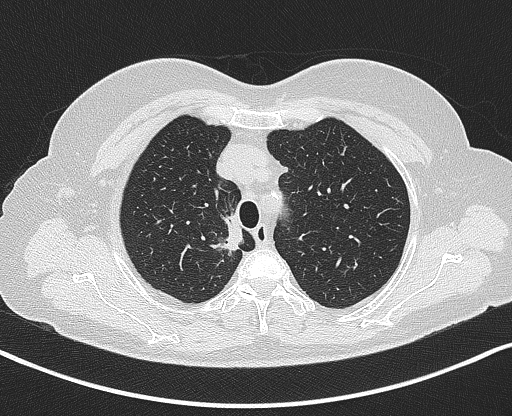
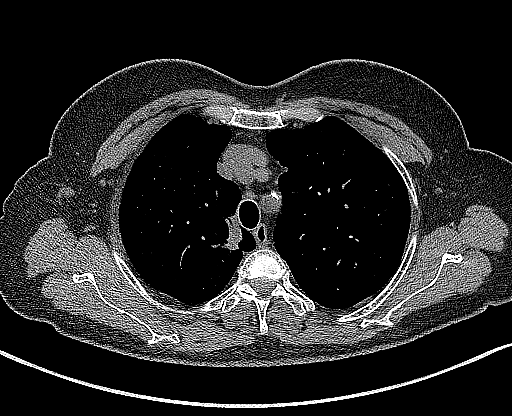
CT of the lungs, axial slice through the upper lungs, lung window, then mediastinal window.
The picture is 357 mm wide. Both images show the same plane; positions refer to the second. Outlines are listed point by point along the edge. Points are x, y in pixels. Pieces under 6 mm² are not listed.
Two separate areas of tumor are outlined on this slice. The tumor lies in the upper right lung. Part 1 measures about 26 by 19 mm. Part 2 measures about 5 by 4 mm. Part 1. Outline: (236, 220) (243, 234) (242, 242) (238, 246) (239, 250) (220, 252) (216, 249) (216, 237) (220, 235) (224, 237) (228, 235) (230, 233) (230, 229) (228, 227). Part 2. Its edge follows (231, 253) (236, 253) (236, 256) (231, 256). Primary lung cancer should be considered.